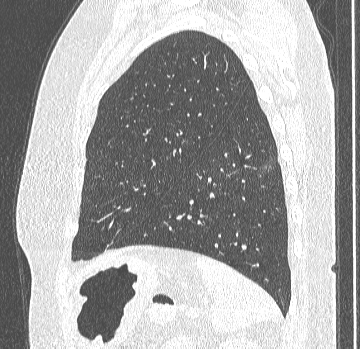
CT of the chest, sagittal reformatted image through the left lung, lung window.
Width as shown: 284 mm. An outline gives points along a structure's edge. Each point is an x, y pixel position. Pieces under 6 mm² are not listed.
Findings: Pure ground-glass nodule within the mid left lung, toward the back, about 17 by 16 mm in this plane. Its outline runs through 269,158 273,158 273,160 279,167 280,171 277,174 269,173 262,175 260,171 260,167.
IMPRESSION: Concerning for primary lung cancer.